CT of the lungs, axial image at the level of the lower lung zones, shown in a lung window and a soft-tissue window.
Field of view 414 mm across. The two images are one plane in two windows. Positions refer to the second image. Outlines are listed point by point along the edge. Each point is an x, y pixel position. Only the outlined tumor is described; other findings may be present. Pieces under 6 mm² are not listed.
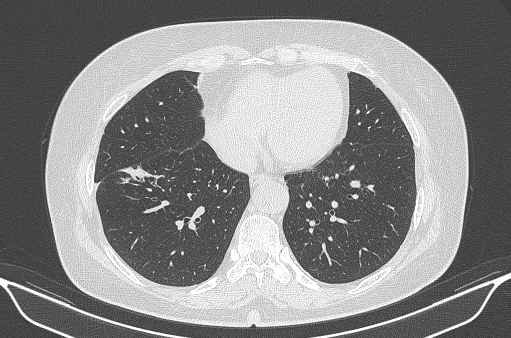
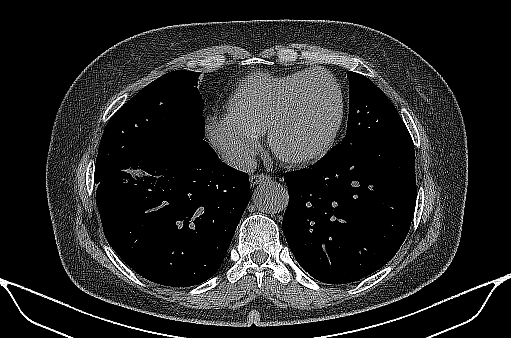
Nodule within the lower right lung, with aerated lung around it, about 20 x 13 mm in this plane. Its edge follows 126,167 129,167 134,170 137,168 145,170 146,173 144,176 145,177 144,180 139,183 130,175 124,173 123,170. Suspicious for primary lung cancer.